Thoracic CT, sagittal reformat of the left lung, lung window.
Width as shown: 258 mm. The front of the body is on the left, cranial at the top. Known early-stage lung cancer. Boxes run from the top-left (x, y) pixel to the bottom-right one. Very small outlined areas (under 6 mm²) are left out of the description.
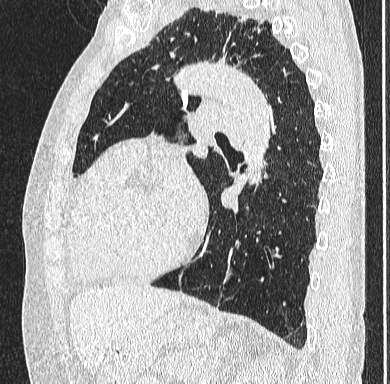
There is a nodule within the lower left lung, with aerated lung around it, measuring about 8 by 5 mm on this plane. Only the margin of the tumor lies in this plane. It lies within (234, 237) to (241, 247).